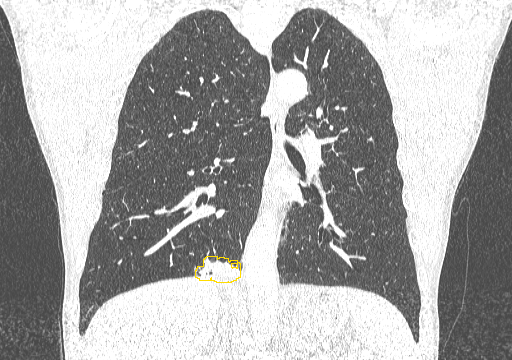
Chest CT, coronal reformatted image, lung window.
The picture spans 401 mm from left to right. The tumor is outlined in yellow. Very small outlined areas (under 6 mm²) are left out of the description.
FINDINGS: There is a mass in the lower right lung, measuring about 3.6 x 2.4 cm on this plane.
Impression: Concerning for primary lung cancer.